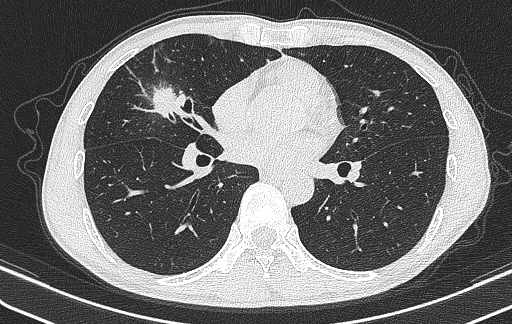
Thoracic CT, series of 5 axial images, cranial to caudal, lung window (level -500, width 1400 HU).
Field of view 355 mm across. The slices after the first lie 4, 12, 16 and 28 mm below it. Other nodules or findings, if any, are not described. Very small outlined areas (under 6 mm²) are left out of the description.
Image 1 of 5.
A mass is seen in the mid right lung, surrounded by aerated lung, toward the front; it measures about 32 x 22 mm here.
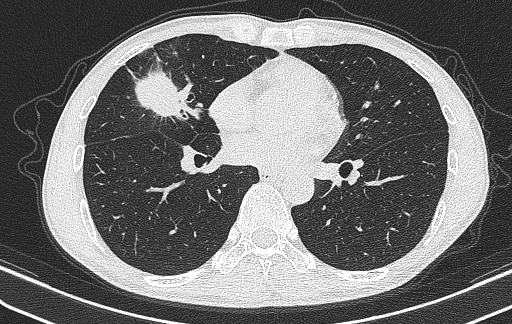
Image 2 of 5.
A solid mass is seen within the right lung, with aerated lung around it, anteriorly; it measures about 38 x 32 mm here.
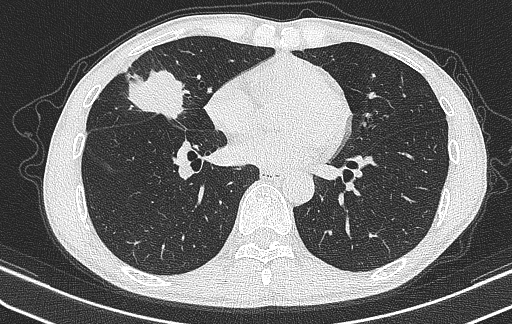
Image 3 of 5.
At this level it is about 43 by 36 mm.
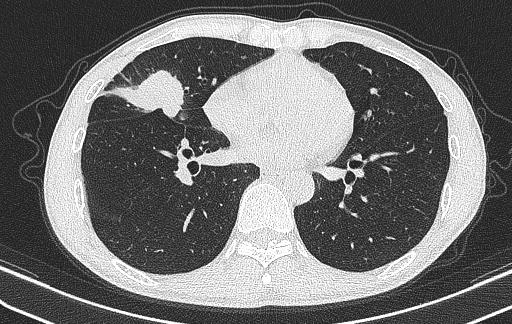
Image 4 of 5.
It measures about 40 by 35 mm on this slice.
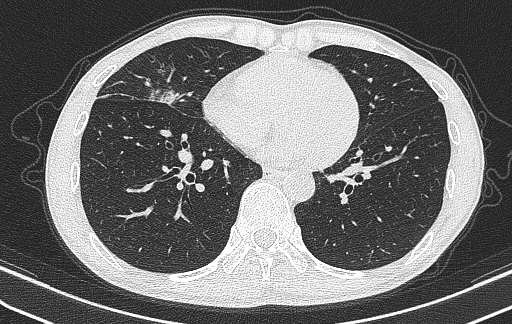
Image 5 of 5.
This slice shows a lesion in the lower right lung, surrounded by aerated lung, anteriorly, about 22 by 15 mm. This slice lies near the lower end of the tumor.
Impression: The solid mass measures 43 by 36 mm at its widest and spans 35 mm craniocaudally. Concerning for primary lung cancer.